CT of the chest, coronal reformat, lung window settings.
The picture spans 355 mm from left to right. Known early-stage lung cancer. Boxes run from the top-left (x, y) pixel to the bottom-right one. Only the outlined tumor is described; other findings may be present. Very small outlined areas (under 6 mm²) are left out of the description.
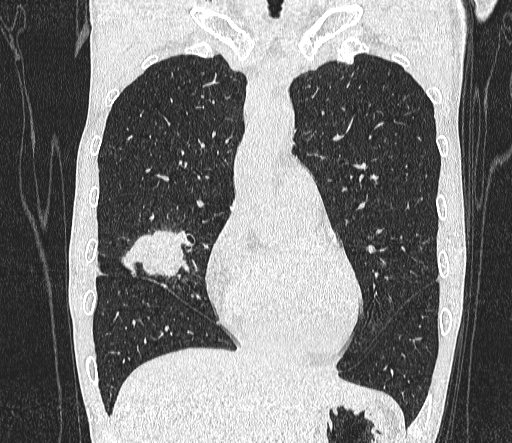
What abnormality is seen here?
There is a solid mass within the right lung, measuring about 40 by 36 mm on this plane. In keeping with the known early-stage lung cancer.
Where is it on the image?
Position: (128, 228) to (184, 277).